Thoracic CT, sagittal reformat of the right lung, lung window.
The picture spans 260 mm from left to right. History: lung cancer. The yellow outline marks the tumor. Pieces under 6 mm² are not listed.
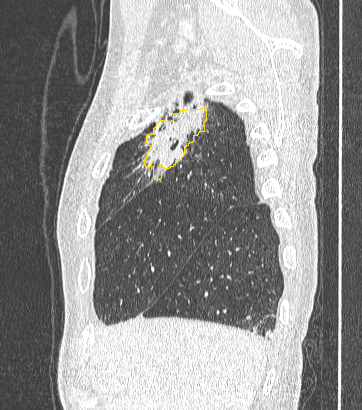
Mass in the mid right lung, about 61 x 31 mm in this plane. This is the known lung cancer.